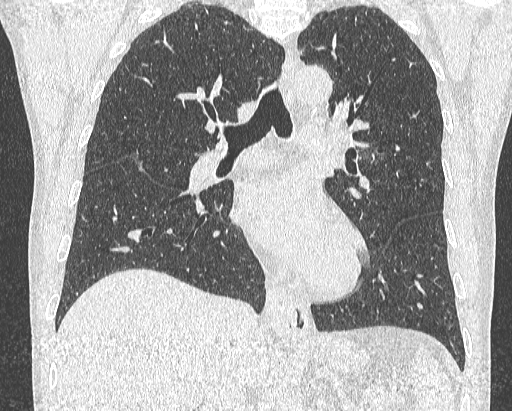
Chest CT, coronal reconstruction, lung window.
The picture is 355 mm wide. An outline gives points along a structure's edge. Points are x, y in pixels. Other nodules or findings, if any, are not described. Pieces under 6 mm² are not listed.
There is a pure ground-glass nodule within the mid left lung, with aerated lung around it, measuring about 2.0 x 1.8 cm on this plane. Its edge follows (367, 144) (381, 144) (384, 149) (382, 159) (378, 162) (377, 166) (363, 165) (362, 160) (360, 158) (360, 149) (361, 147) (365, 147). Primary lung cancer should be considered.